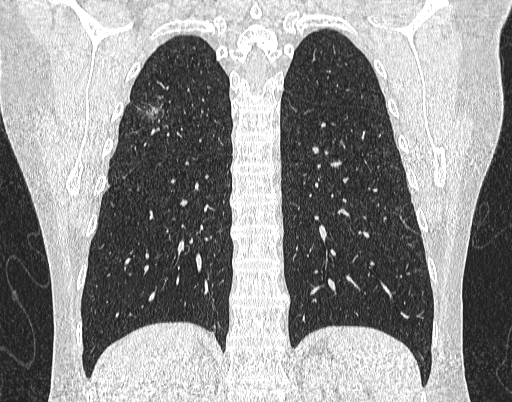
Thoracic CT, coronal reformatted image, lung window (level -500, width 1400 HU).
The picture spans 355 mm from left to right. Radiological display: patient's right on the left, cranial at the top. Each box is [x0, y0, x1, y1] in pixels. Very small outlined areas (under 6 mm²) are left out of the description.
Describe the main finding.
Three separate areas of tumor are outlined on this plane. The tumor lies within the right lung, with aerated lung around it. Part 1 measures about 5 by 5 mm. Part 2 measures about 4 x 4 mm. Part 3 measures about 4 by 4 mm. This plane passes near the tumor's edge.
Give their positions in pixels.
Part 1. Location on the image: [153, 111, 157, 117]. Part 2. It lies within [159, 105, 162, 109]. Part 3. It lies within [159, 112, 162, 116].